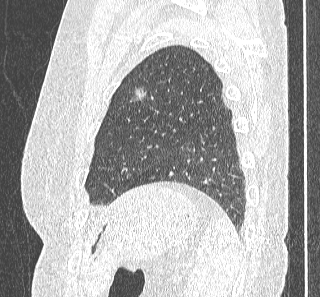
CT of the lungs, sagittal reformatted image through the left lung, lung window (level -650, width 1500 HU).
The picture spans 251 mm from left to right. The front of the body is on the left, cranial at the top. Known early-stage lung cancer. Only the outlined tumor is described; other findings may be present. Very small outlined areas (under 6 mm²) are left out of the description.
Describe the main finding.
A nodule is seen within the mid left lung, with aerated lung around it; it measures about 15 x 13 mm here. This is the known early-stage lung cancer.